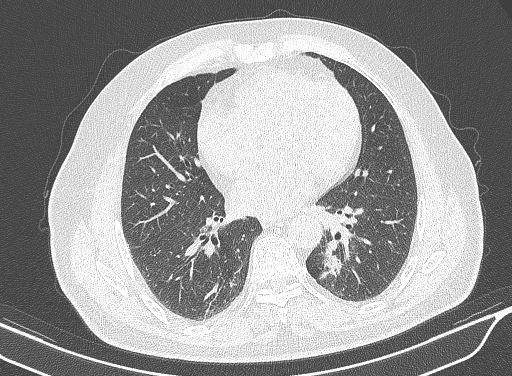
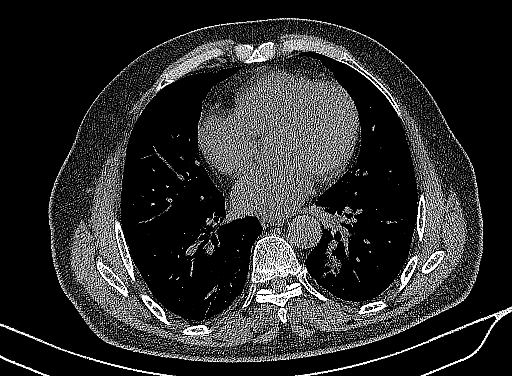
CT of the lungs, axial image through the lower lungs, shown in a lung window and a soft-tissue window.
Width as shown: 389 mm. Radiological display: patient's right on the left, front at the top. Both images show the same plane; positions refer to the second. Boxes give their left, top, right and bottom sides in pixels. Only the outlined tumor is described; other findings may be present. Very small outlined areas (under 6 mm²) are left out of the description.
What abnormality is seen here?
There is a solid nodule in the lower left lung, surrounded by aerated lung, toward the back, measuring about 27 x 18 mm on this slice. Suspicious for primary lung cancer.
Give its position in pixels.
Location on the image: left=322, top=242, right=344, bottom=276.